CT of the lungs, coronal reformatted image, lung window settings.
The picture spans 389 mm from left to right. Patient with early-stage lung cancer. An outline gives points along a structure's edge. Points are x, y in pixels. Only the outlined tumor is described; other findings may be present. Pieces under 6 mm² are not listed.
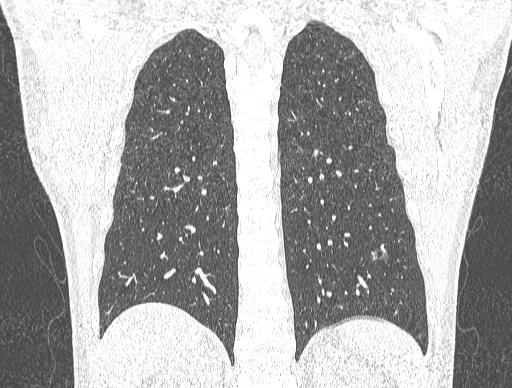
This plane shows a nodule within the lower left lung, with aerated lung around it, about 15 by 15 mm. Its outline runs through (382, 245) (387, 249) (387, 252) (389, 253) (389, 258) (387, 259) (387, 261) (380, 260) (374, 262) (372, 260) (372, 250) (376, 250) (378, 247). In keeping with the known early-stage lung cancer.